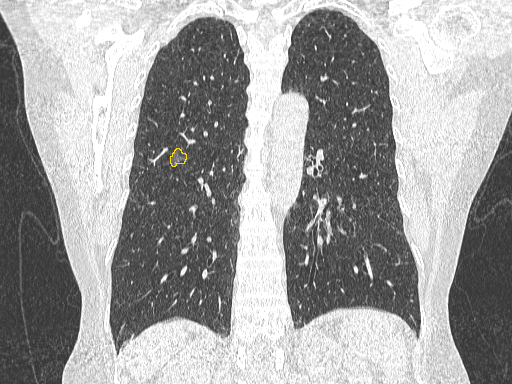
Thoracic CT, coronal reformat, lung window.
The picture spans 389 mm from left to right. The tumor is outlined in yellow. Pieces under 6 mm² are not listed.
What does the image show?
A ground-glass nodule is seen in the mid right lung, surrounded by aerated lung; it measures about 14 x 11 mm here. Primary lung cancer should be considered.